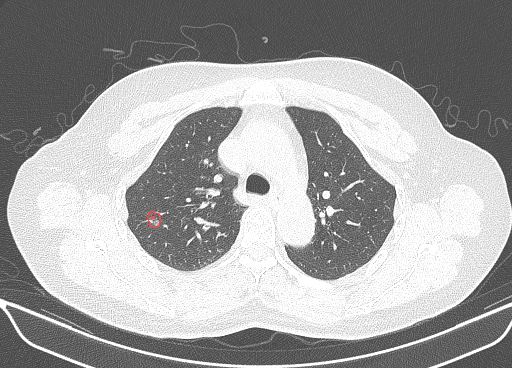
Chest CT, axial slice, lung window (level -700, width 1500 HU).
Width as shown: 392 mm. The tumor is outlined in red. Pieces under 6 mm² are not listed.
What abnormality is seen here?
Nodule in the right lung, surrounded by aerated lung, about 12 by 9 mm in this plane. Suspicious for primary lung cancer.